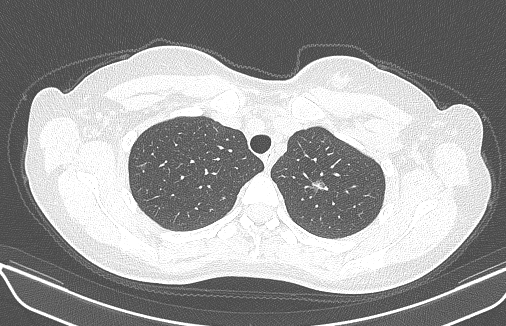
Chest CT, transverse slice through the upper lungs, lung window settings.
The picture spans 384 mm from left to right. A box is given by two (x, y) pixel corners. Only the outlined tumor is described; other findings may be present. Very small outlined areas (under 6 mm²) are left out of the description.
A nodule is seen in the upper left lung, surrounded by aerated lung; it measures about 12 by 11 mm here. Location on the image: (311, 179)-(326, 192). Suspicious for primary lung cancer.